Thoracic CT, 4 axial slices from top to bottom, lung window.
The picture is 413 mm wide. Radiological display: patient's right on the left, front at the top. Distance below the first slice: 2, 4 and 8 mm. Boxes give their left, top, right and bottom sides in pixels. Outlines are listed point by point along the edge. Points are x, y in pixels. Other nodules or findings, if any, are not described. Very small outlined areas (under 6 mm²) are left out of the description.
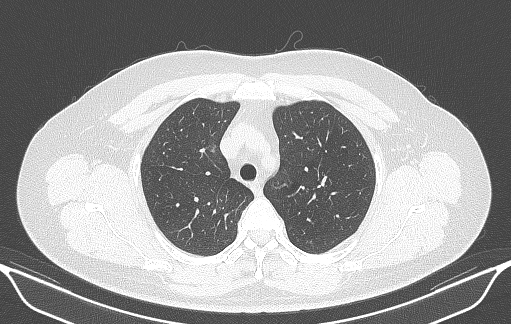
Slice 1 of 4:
There is a nodule within the upper right lung, measuring about 7 x 6 mm on this slice. This slice lies near the upper end of the tumor. Its bounding box is left=211, top=146, right=218, bottom=154.
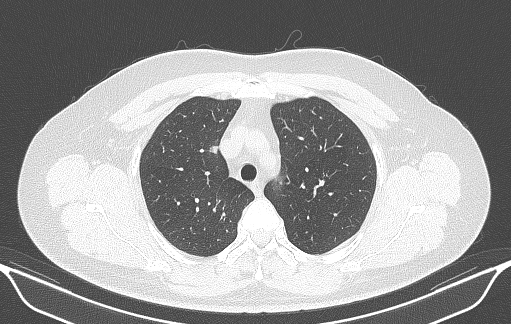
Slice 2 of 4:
The solid nodule measures about 1.3 x 1.0 cm here. It lies within left=209, top=145, right=220, bottom=160.
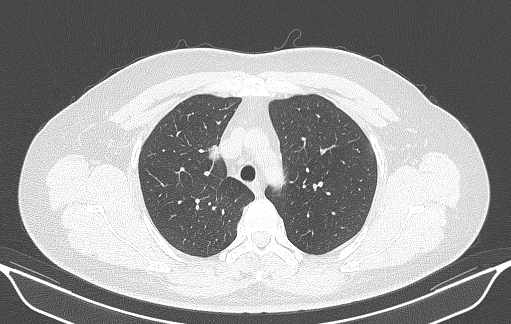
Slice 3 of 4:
This slice shows a solid nodule within the upper right lung, about 14 by 12 mm. Its bounding box is left=208, top=145, right=221, bottom=161.
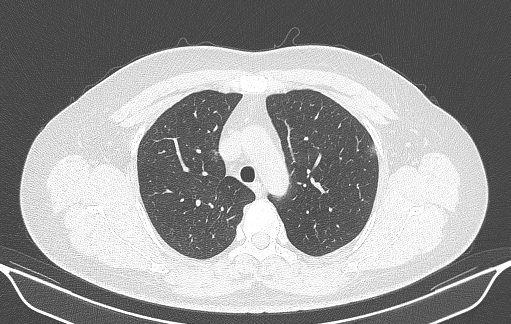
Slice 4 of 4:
There is a nodule within the upper right lung, measuring about 9 by 8 mm on this slice. This slice lies near the lower end of the tumor. Outline: (215, 149) (218, 154) (215, 159) (213, 157) (213, 155) (212, 154) (211, 155) (209, 153).
IMPRESSION: The solid nodule measures 1.4 x 1.2 cm at its widest and spans 10 mm craniocaudally. Primary lung cancer should be considered.